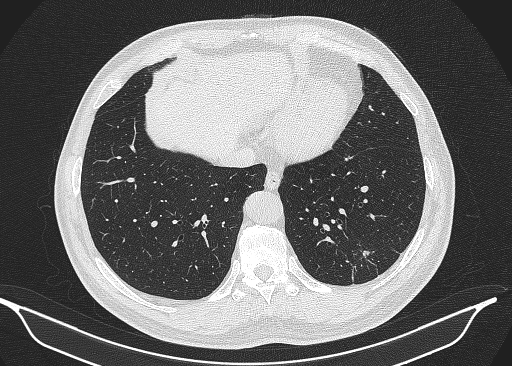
Chest CT, axial slice, lung window settings.
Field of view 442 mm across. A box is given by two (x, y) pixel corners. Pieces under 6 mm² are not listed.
FINDINGS: Lesion within the lower left lung, with aerated lung around it, posteriorly, about 22 x 16 mm in this plane. This slice lies near the upper end of the tumor. Position: (353, 245)-(376, 261).